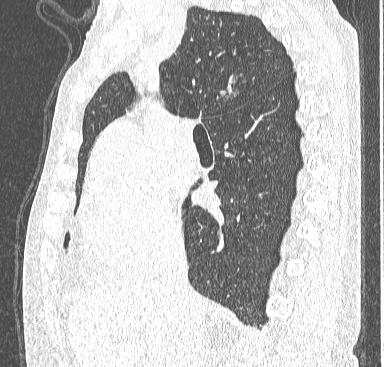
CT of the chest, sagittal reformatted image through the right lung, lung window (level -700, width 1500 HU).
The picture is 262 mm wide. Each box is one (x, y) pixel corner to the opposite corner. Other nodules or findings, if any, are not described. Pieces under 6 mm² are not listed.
FINDINGS: A nodule is seen within the upper right lung; it measures about 24 x 14 mm here. Its bounding box is (219, 73) to (240, 102).
IMPRESSION: Suspicious for primary lung cancer.